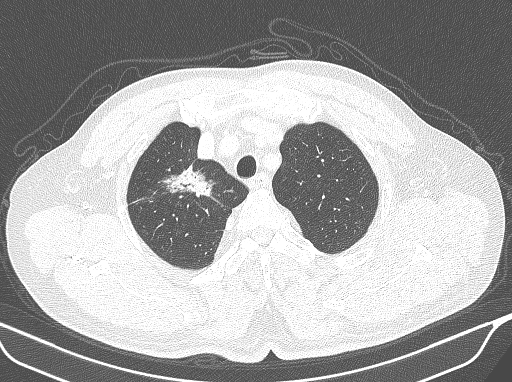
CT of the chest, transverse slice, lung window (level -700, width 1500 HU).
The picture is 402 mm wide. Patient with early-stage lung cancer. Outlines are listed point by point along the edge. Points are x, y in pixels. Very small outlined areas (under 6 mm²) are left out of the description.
Solid mass within the upper right lung, with aerated lung around it, about 38 x 22 mm in this plane. Outline: (187, 168) (190, 168) (195, 172) (201, 173) (210, 182) (211, 191) (209, 194) (202, 197) (196, 197) (185, 190) (178, 192) (171, 192) (168, 190) (164, 181) (172, 175) (177, 176) (182, 174) (184, 170). In keeping with the known early-stage lung cancer.